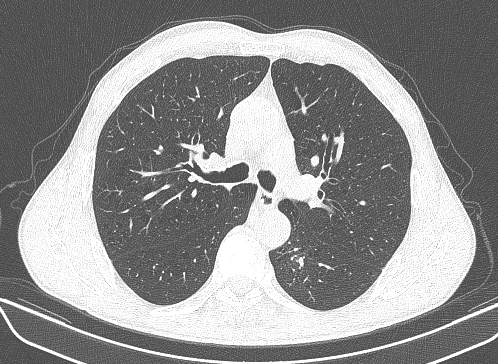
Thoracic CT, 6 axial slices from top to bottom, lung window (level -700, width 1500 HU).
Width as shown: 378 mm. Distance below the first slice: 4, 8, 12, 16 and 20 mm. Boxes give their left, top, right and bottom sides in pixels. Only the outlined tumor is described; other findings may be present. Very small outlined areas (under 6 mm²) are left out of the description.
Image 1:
A nodule is seen within the left lung, toward the back; it measures about 10 x 6 mm here. The tumor is larger on the slices below. Its bounding box is left=291, top=256, right=303, bottom=264.
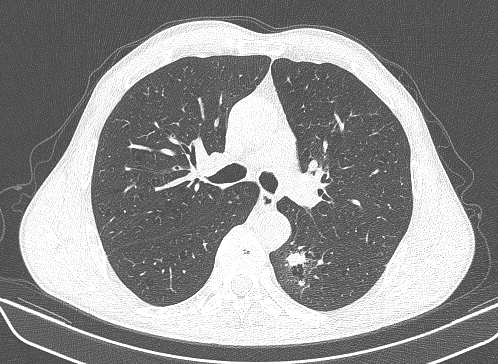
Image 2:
A nodule is seen within the mid left lung, toward the back; it measures about 17 by 13 mm here. It lies within left=285, top=247, right=305, bottom=264.
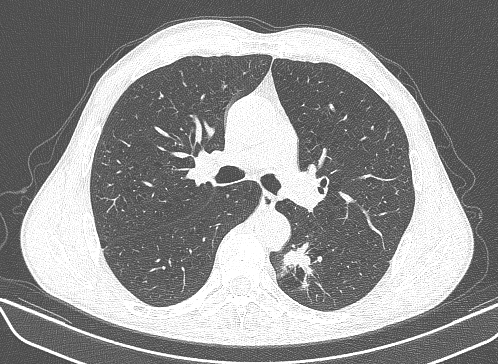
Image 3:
At this level it is about 25 x 21 mm. It lies within left=282, top=245, right=310, bottom=269.
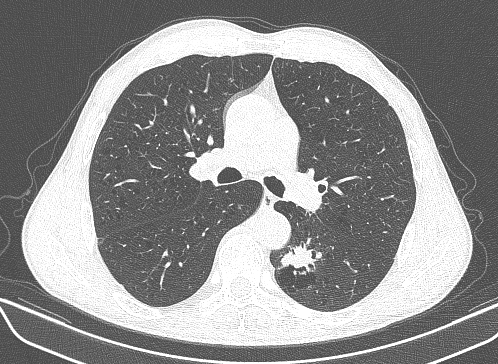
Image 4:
The solid nodule measures about 28 by 21 mm here. Location on the image: left=281, top=245, right=315, bottom=269.
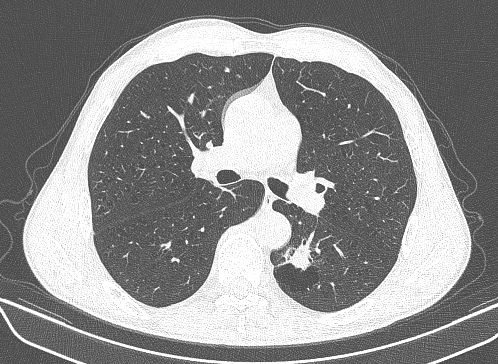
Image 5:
At this level it is about 21 by 20 mm. Its bounding box is left=285, top=244, right=312, bottom=269.
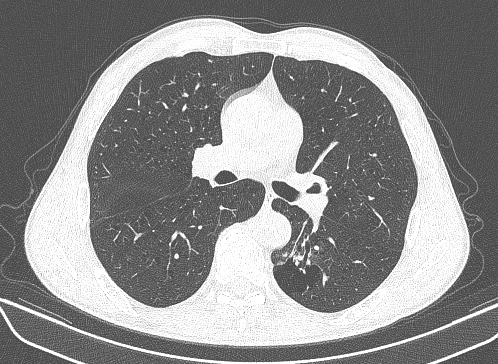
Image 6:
Nodule in the mid left lung, surrounded by aerated lung, posteriorly, about 1.2 x 1.0 cm in this plane. This slice lies near the lower end of the tumor. Its bounding box is left=292, top=251, right=306, bottom=263.
IMPRESSION: The solid nodule measures 28 x 21 mm at its widest and spans 23 mm craniocaudally. Concerning for primary lung cancer.